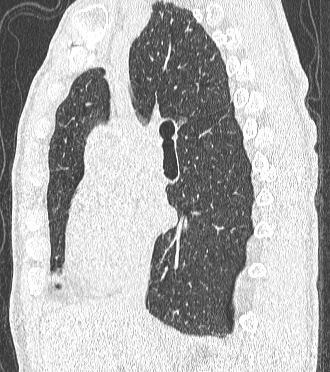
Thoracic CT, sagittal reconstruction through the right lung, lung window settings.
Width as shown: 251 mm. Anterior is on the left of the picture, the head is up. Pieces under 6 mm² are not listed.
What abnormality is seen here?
There is a nodule in the right lung, measuring about 15 x 8 mm on this plane. Suspicious for primary lung cancer.